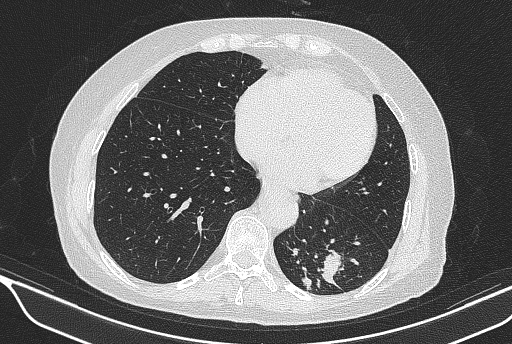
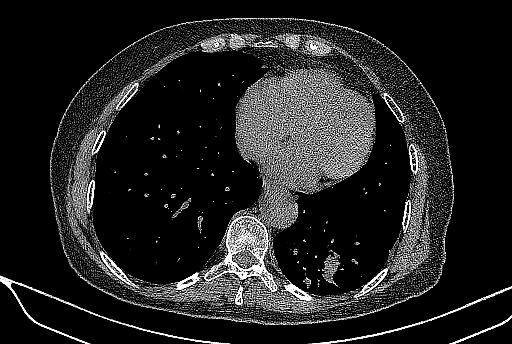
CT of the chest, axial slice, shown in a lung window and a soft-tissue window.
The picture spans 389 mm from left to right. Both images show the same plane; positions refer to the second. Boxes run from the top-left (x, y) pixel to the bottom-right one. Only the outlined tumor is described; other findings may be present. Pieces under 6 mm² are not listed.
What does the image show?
A lesion is seen within the lower left lung, with aerated lung around it, posteriorly; it measures about 1.9 x 1.3 cm here. The tumor is larger on the slices above.
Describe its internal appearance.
It has a median density of about 30 HU.
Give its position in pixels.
Location on the image: (323, 255) to (338, 278).